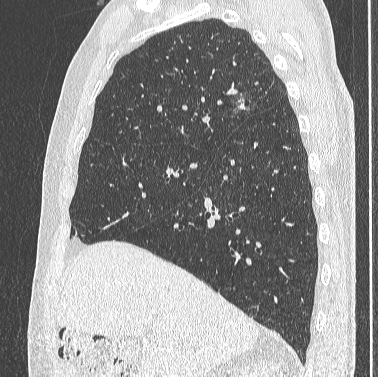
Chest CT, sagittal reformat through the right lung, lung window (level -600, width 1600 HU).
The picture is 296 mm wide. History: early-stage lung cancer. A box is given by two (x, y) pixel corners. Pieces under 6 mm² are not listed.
Findings: This plane shows a nodule within the right lung, with aerated lung around it, posteriorly, about 22 by 20 mm. Location on the image: (233, 94)-(257, 116).
Summary: This is the known early-stage lung cancer.